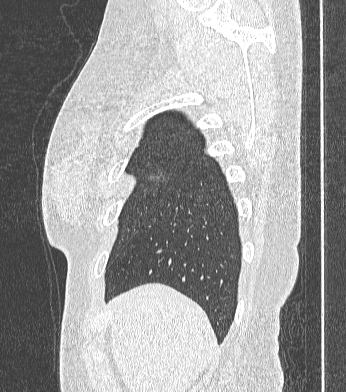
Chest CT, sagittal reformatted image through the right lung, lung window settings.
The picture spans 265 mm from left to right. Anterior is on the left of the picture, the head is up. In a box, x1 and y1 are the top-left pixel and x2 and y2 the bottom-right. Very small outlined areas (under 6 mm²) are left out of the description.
On this image: This plane shows a nodule within the mid right lung, with aerated lung around it, about 2.0 x 1.6 cm. Location on the image: x1=150 y1=168 x2=172 y2=182.
Summary: Primary lung cancer should be considered.